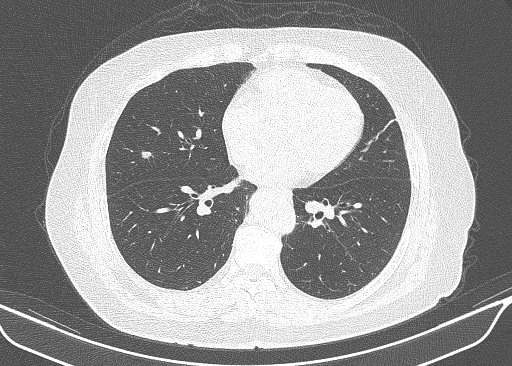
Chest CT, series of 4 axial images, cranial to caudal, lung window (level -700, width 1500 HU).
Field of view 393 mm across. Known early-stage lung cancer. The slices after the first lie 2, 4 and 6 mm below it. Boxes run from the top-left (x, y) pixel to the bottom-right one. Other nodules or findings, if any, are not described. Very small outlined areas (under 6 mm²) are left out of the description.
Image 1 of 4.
Nodule in the right lung, surrounded by aerated lung, about 9 x 9 mm in this plane. Location on the image: (142, 151) to (152, 160).
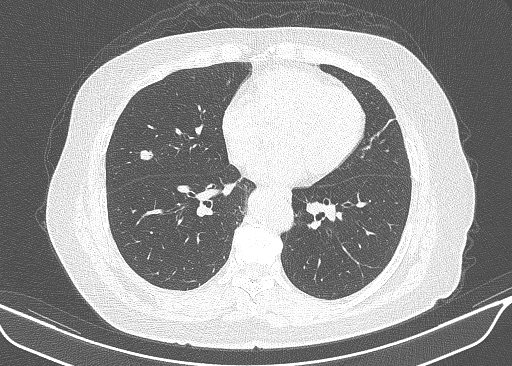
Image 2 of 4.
The solid nodule measures about 12 by 9 mm here. Position: (140, 149) to (154, 160).
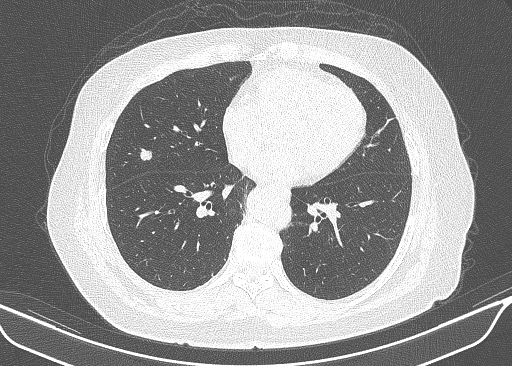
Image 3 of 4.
The solid nodule measures about 11 by 9 mm here. Position: (139, 149) to (152, 160).
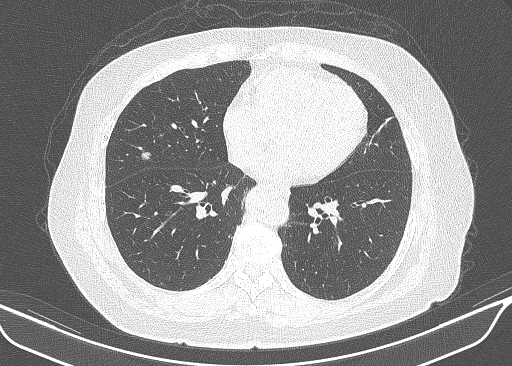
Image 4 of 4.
At this level it is about 9 x 7 mm. Location on the image: (141, 150) to (150, 160).
Conclusion: The solid nodule measures 12 x 9 mm at its widest and spans 11 mm craniocaudally. In keeping with the known early-stage lung cancer.